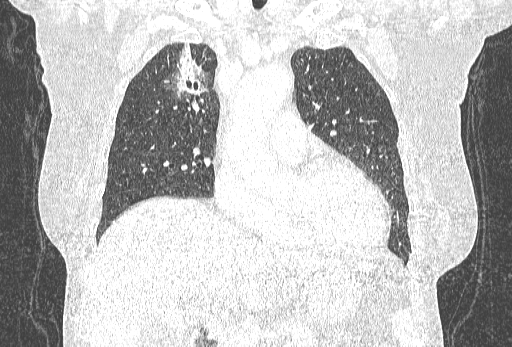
CT of the chest, coronal reformat, lung window.
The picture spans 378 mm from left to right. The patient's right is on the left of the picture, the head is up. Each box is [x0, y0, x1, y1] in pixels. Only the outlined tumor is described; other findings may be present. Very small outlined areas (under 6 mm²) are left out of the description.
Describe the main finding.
A mass is seen in the upper right lung, surrounded by aerated lung; it measures about 36 by 24 mm here. Concerning for primary lung cancer.
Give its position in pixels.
Its bounding box is [173, 51, 205, 97].